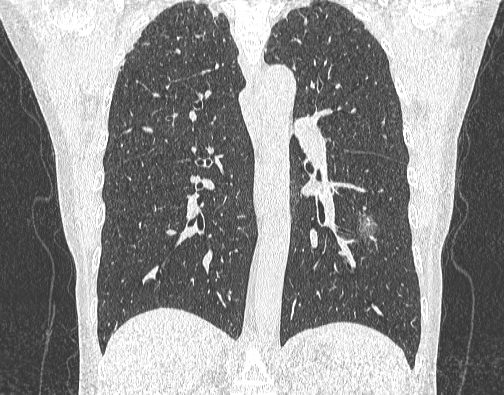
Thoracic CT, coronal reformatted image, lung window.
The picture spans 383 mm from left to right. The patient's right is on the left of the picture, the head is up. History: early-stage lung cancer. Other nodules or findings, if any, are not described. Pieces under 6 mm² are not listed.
Nodule in the left lung, surrounded by aerated lung, about 3.0 x 2.3 cm in this plane. This is the known early-stage lung cancer.